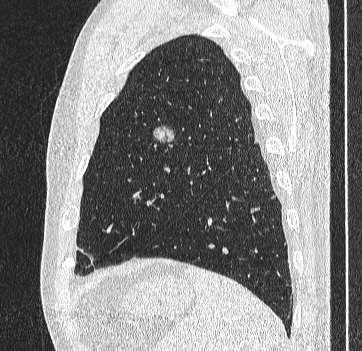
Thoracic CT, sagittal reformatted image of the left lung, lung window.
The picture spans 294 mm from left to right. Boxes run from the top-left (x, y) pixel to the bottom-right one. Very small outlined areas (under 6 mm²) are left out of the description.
FINDINGS: A solid nodule is seen in the mid left lung, surrounded by aerated lung; it measures about 20 x 19 mm here. Position: (153, 123) to (175, 144).
Impression: Concerning for primary lung cancer.